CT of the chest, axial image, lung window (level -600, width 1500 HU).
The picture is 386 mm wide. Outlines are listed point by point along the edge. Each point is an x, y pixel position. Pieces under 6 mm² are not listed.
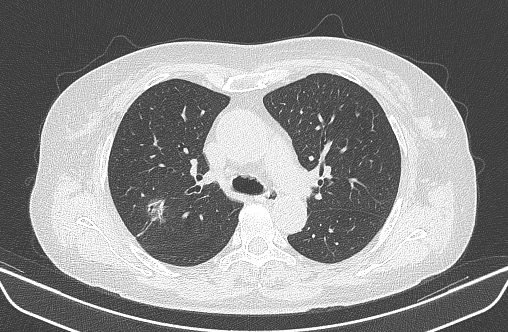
FINDINGS: A nodule is seen within the right lung, with aerated lung around it, toward the back; it measures about 21 by 17 mm here. Outline: 153,198 160,199 164,206 163,214 161,216 163,218 162,222 158,221 149,223 147,221 147,218 149,216 147,209 148,202 151,201.
IMPRESSION: Concerning for primary lung cancer.